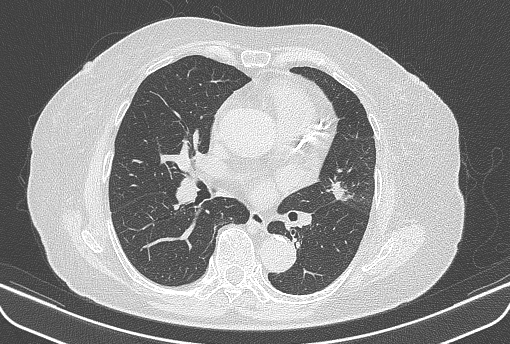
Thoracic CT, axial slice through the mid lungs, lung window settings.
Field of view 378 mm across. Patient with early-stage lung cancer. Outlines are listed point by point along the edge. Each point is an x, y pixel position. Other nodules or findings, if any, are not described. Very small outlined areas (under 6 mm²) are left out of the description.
On this image: There is a solid nodule within the mid left lung, with aerated lung around it, measuring about 2.1 x 1.6 cm on this slice. Outline: 339,180 342,182 341,185 345,187 346,191 348,193 349,192 352,193 353,195 352,198 347,201 343,199 338,201 334,197 332,191 331,192 327,191 328,187 332,188 334,184.
Conclusion: In keeping with the known early-stage lung cancer.